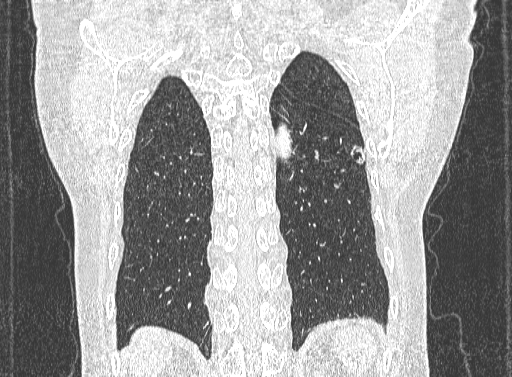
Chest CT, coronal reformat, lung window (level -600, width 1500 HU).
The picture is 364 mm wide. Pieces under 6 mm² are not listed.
{"findings": "Nodule in the mid left lung, about 16 x 15 mm in this plane.", "impression": "Primary lung cancer should be considered."}